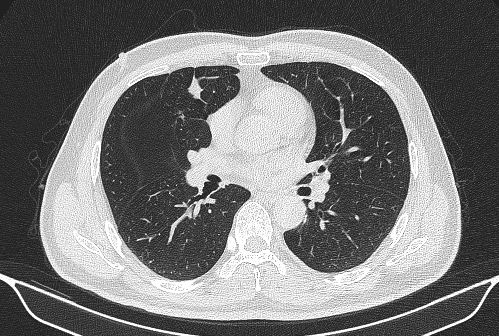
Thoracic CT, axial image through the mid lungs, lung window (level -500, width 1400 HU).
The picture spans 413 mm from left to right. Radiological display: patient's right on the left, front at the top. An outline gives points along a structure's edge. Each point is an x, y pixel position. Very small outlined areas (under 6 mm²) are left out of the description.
Description: Nodule in the mid right lung, surrounded by aerated lung, toward the front, about 18 by 11 mm in this plane. The tumor is larger on the slices above. Its edge follows 194,79 197,80 198,86 201,91 200,93 201,96 198,99 195,98 194,95 191,93 188,88 189,85 191,84 192,80.